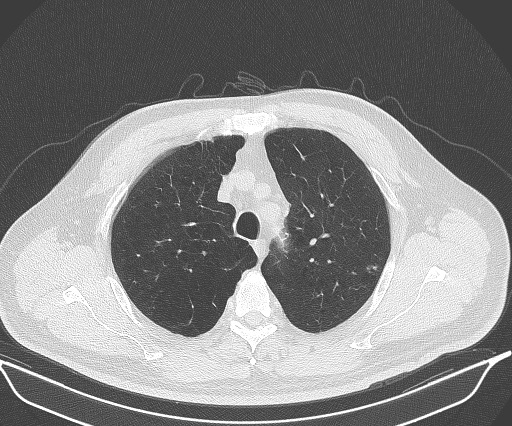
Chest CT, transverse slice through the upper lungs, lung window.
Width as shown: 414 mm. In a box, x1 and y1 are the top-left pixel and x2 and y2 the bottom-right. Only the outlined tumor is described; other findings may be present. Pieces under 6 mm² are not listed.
On this image: A nodule is seen within the upper left lung, with aerated lung around it; it measures about 10 by 8 mm here. It lies within x1=366 y1=264 x2=377 y2=273.
Impression: Concerning for primary lung cancer.